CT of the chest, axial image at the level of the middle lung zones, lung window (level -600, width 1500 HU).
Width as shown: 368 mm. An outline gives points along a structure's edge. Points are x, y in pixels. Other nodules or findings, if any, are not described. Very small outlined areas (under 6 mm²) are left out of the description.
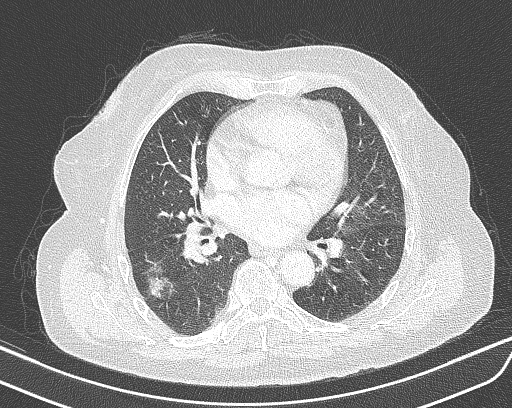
Description: Lesion in the mid right lung, posteriorly, about 8 by 8 mm in this plane. This slice lies near the upper end of the tumor. Its edge follows 157,278 162,278 164,280 164,285 162,287 157,287 155,285 155,280.